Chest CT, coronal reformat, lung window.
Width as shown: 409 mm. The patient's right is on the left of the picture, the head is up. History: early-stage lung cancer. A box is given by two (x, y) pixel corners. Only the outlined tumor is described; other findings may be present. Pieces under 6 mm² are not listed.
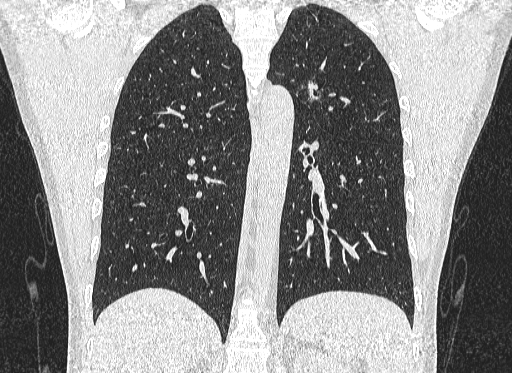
Description: A nodule is seen in the upper left lung, surrounded by aerated lung; it measures about 21 x 15 mm here. Location on the image: (302, 76)-(321, 100).
Impression: In keeping with the known early-stage lung cancer.